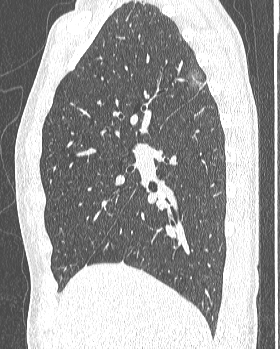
CT of the chest, sagittal reformat of the right lung, lung window (level -700, width 1500 HU).
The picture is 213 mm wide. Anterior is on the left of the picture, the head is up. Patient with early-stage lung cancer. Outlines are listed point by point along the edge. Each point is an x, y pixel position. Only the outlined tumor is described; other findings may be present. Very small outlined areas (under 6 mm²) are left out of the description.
This plane shows a nodule within the upper right lung, posteriorly, about 2.1 x 1.5 cm. Its edge follows 191,66 200,66 200,69 203,72 204,86 201,87 198,92 195,90 191,90 191,88 187,85 187,74 188,71 191,69. In keeping with the known early-stage lung cancer.